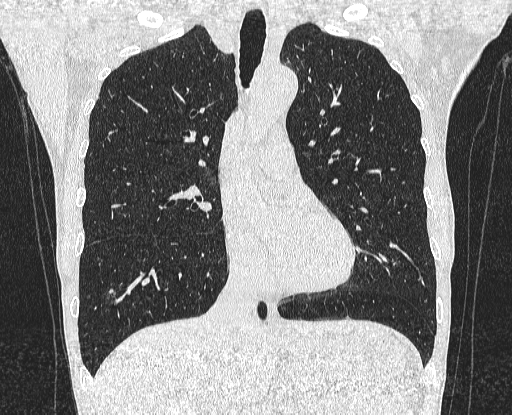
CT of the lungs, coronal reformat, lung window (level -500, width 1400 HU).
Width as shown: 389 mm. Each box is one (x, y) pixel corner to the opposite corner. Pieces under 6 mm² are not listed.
{"findings": "This plane shows a nodule within the lower right lung, with aerated lung around it, about 12 x 8 mm.", "position": "(107, 286) to (117, 299).", "impression": "Concerning for primary lung cancer."}